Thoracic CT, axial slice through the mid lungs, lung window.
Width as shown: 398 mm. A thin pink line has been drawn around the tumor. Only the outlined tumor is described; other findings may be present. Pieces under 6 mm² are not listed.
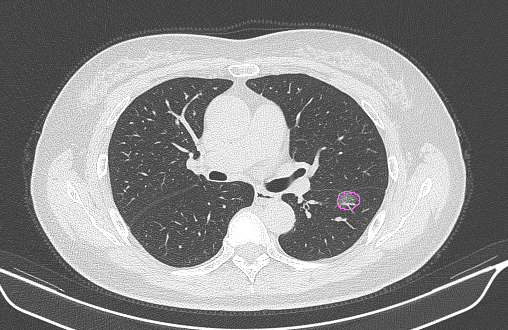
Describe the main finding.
A nodule is seen in the mid left lung, surrounded by aerated lung; it measures about 17 by 14 mm here. Primary lung cancer should be considered.